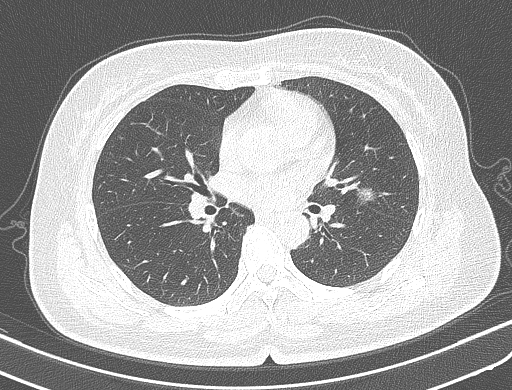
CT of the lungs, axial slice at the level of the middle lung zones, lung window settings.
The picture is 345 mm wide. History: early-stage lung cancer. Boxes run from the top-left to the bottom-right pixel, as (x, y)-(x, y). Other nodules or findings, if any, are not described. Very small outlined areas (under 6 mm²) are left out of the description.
- Findings: Nodule in the mid left lung, surrounded by aerated lung, about 14 by 13 mm in this plane.
- Position: It lies within (357, 187)-(375, 206).
- Impression: In keeping with the known early-stage lung cancer.